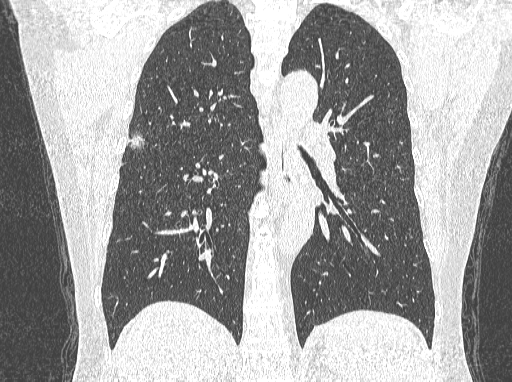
CT of the lungs, coronal reconstruction, lung window (level -650, width 1500 HU).
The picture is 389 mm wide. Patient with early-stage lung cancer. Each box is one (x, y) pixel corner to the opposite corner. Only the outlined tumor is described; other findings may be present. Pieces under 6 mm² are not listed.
On this image: A nodule is seen in the mid right lung; it measures about 18 x 16 mm here. Its bounding box is (129, 128) to (148, 150).
Conclusion: In keeping with the known early-stage lung cancer.